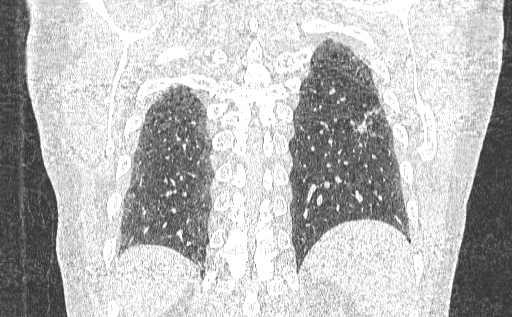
Chest CT, coronal reconstruction, lung window (level -600, width 1500 HU).
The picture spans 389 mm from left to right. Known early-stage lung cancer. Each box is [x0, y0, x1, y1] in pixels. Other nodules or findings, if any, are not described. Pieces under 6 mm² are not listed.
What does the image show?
A nodule is seen in the mid left lung, surrounded by aerated lung; it measures about 12 x 10 mm here. Only the margin of the tumor lies in this plane.
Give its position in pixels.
Its bounding box is [353, 120, 366, 131].